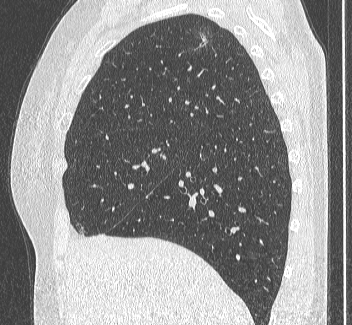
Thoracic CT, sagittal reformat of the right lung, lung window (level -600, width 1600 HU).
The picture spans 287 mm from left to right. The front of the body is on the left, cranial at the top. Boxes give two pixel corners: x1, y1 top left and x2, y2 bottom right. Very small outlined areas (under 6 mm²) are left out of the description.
{"findings": "A lesion is seen within the upper right lung, with aerated lung around it; it measures about 28 by 21 mm here.", "position": "x1=188 y1=27 x2=216 y2=52.", "impression": "Primary lung cancer should be considered."}